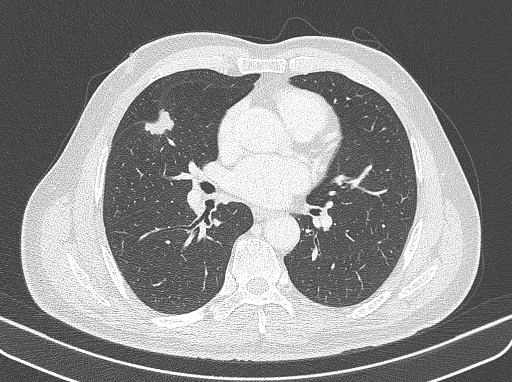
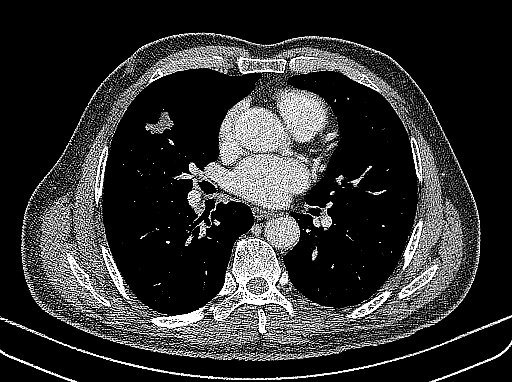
CT of the lungs, axial slice, lung window, then mediastinal window.
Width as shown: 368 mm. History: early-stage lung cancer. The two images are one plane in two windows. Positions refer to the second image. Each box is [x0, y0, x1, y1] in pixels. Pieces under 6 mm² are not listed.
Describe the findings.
Solid nodule in the mid right lung, surrounded by aerated lung, toward the front, about 2.2 x 1.8 cm in this plane. In keeping with the known early-stage lung cancer.
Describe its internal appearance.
It has a median density of about 20 HU.
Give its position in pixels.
Its bounding box is [145, 110, 174, 135].